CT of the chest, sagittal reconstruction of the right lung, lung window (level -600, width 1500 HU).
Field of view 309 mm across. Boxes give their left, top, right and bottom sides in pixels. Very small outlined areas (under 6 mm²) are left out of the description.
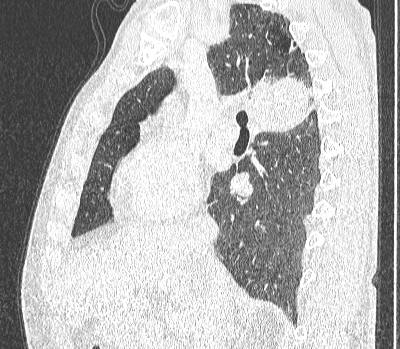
Solid mass within the right lung, posteriorly, about 55 by 51 mm in this plane. It lies within left=245, top=76, right=310, bottom=135. Concerning for primary lung cancer.